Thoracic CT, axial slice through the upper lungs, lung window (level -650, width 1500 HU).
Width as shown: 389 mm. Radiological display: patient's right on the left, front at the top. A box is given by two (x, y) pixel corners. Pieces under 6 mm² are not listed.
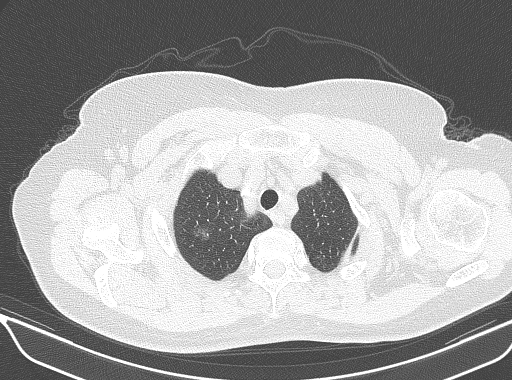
- Findings: Nodule within the upper right lung, with aerated lung around it, about 1.6 x 1.5 cm in this plane.
- Position: (192, 222)-(210, 239).
- Impression: Suspicious for primary lung cancer.